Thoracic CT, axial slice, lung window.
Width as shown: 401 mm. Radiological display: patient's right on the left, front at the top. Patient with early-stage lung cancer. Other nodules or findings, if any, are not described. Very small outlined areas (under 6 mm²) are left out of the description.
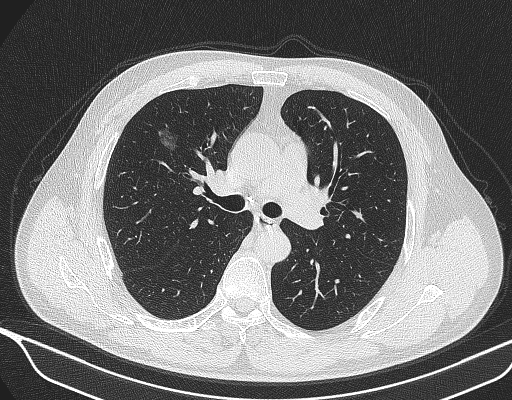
- Findings: There is a ground-glass nodule in the mid right lung, surrounded by aerated lung, toward the front, measuring about 2.1 x 1.3 cm on this slice.
- Impression: This is the known early-stage lung cancer.